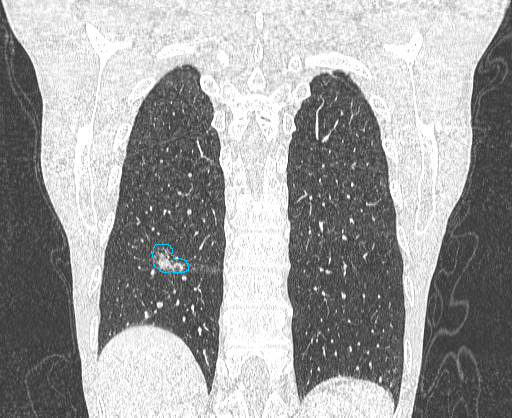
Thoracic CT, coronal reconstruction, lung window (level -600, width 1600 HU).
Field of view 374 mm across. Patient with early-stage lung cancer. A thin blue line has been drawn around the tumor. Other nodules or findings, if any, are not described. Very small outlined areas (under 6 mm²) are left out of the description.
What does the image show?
This plane shows a lesion within the lower right lung, with aerated lung around it, about 30 x 18 mm. This is the known early-stage lung cancer.